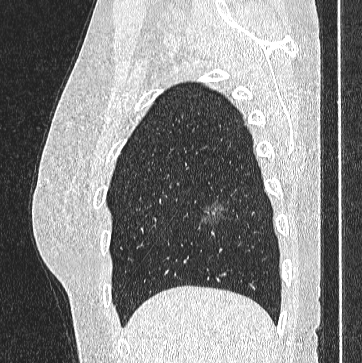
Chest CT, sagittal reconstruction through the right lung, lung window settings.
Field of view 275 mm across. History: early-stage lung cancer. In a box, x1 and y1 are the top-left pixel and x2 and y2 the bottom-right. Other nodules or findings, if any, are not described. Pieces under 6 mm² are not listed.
On this image: There is a nodule within the lower right lung, with aerated lung around it, measuring about 22 by 21 mm on this plane. Position: x1=199 y1=201 x2=227 y2=227.
Impression: This is the known early-stage lung cancer.